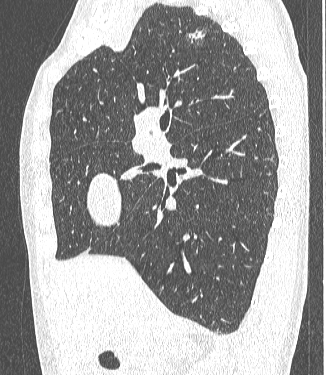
CT of the lungs, sagittal reconstruction through the right lung, lung window settings.
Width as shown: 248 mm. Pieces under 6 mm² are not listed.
This plane shows a nodule within the upper right lung, toward the back, about 1.8 x 1.7 cm. Primary lung cancer should be considered.